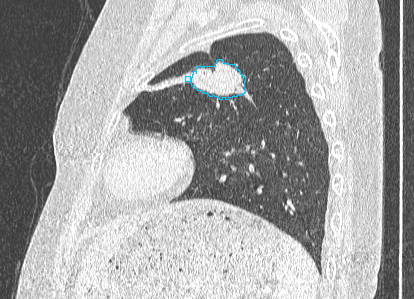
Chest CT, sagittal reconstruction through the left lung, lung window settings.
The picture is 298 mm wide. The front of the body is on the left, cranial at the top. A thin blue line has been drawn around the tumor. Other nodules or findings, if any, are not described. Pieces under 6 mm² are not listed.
The outlined tumor is cut in two separate parts on this plane. The tumor lies in the left lung, surrounded by aerated lung. Part 1 measures about 39 x 27 mm. Part 2 measures about 4 by 4 mm. Suspicious for primary lung cancer.